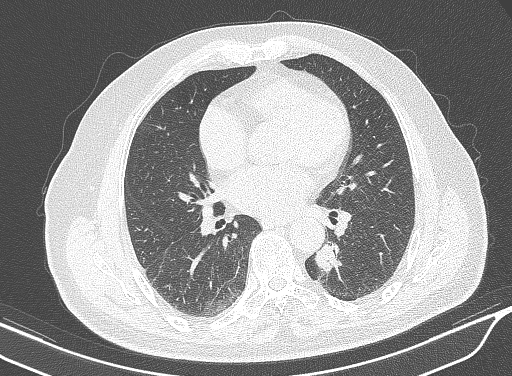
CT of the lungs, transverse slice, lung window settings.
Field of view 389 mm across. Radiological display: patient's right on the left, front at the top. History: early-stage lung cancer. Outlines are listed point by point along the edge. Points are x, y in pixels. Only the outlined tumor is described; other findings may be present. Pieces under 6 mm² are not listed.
Solid nodule within the left lung, posteriorly, about 2.6 x 2.4 cm in this plane. Its outline runs through 328,241 339,246 340,248 339,251 341,253 341,256 337,258 341,260 342,267 341,268 334,267 330,272 325,270 318,271 317,270 318,265 314,254 315,252 323,247. In keeping with the known early-stage lung cancer.